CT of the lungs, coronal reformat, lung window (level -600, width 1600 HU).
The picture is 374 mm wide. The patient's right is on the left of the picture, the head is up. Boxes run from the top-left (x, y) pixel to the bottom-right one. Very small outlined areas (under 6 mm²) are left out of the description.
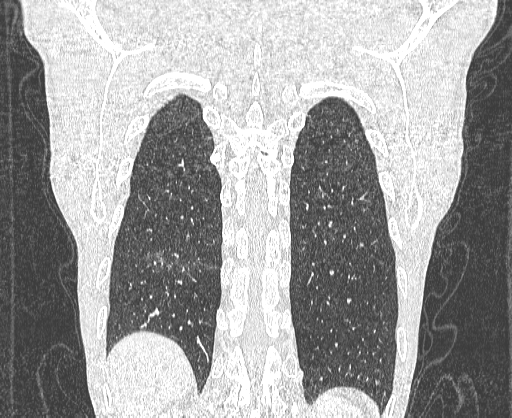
Findings: This plane shows a lesion in the lower right lung, surrounded by aerated lung, about 9 x 7 mm. Only the margin of the tumor lies in this plane. It lies within (156, 248) to (164, 258).